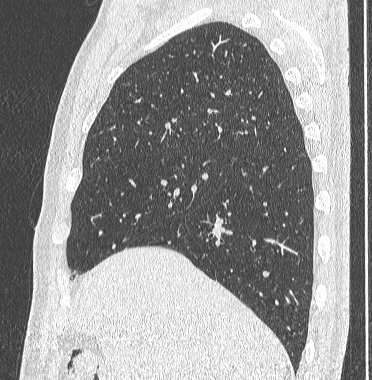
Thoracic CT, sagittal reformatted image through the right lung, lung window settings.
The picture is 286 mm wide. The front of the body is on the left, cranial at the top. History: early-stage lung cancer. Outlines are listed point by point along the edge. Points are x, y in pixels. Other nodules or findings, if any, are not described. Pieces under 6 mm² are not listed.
- Findings: A nodule is seen within the mid right lung, with aerated lung around it; it measures about 8 x 7 mm here. This plane passes near the tumor's edge.
- Position: Its outline runs through 231,158 236,160 236,164 234,166 231,166 228,163 228,160.